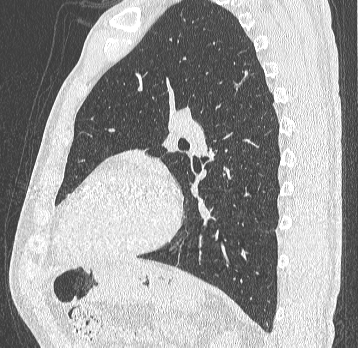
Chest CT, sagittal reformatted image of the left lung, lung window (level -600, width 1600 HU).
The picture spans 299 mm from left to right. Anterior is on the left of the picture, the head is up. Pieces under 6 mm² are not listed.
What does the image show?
This plane shows a nodule within the upper left lung, with aerated lung around it, toward the back, about 17 x 9 mm. Suspicious for primary lung cancer.